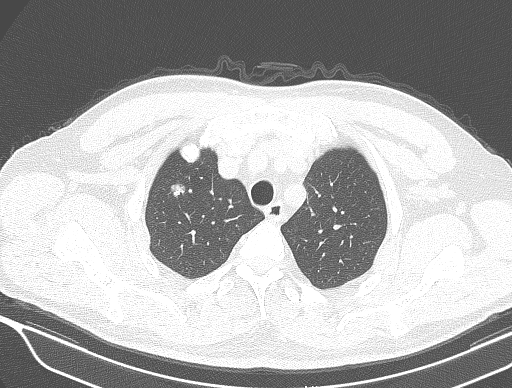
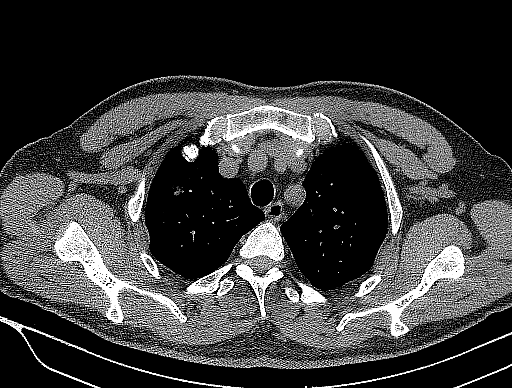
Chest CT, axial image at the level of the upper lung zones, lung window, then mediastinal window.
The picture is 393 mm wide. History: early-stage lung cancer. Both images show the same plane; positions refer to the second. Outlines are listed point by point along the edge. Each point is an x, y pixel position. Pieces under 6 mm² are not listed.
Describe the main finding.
A nodule is seen within the upper right lung, with aerated lung around it, anteriorly; it measures about 14 x 12 mm here. In keeping with the known early-stage lung cancer.
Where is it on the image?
Outline: (176, 181) (178, 181) (183, 185) (186, 185) (186, 188) (183, 191) (181, 196) (172, 195) (170, 187).